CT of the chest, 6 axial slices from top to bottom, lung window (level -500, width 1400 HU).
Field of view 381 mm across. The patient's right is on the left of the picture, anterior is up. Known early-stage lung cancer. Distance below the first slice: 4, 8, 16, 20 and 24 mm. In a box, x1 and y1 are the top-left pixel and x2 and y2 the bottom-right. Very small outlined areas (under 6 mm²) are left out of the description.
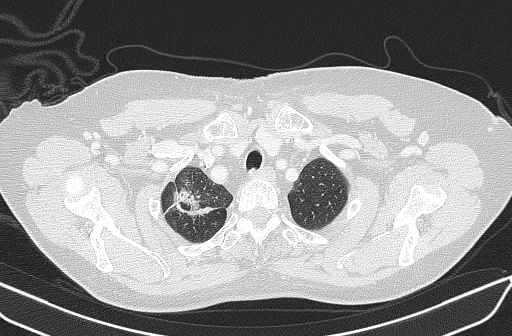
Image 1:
There is a solid lesion within the upper right lung, with aerated lung around it, measuring about 25 by 21 mm on this slice. Its bounding box is x1=171 y1=183 x2=201 y2=215.
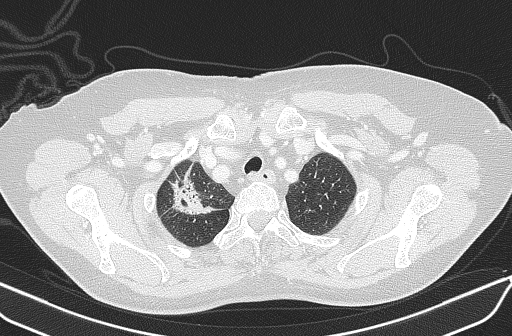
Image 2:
The solid mass measures about 34 x 27 mm here. Location on the image: x1=169 y1=177 x2=207 y2=215.
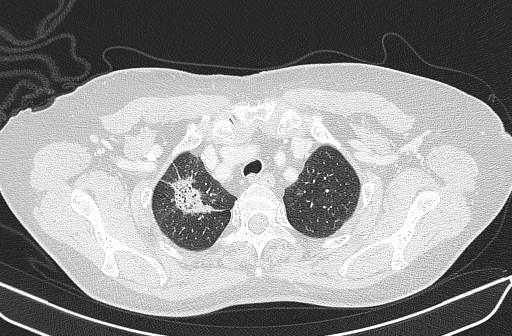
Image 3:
It measures about 36 x 28 mm on this slice. Location on the image: x1=171 y1=177 x2=211 y2=218.
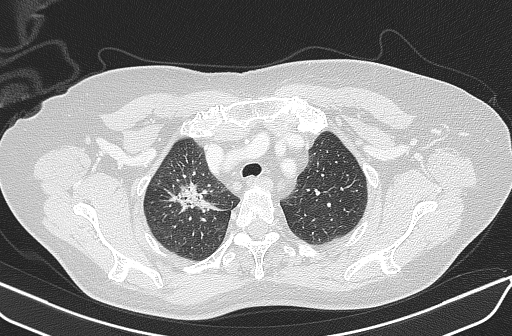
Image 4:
At this level it is about 27 x 22 mm. Location on the image: x1=169 y1=183 x2=203 y2=209.
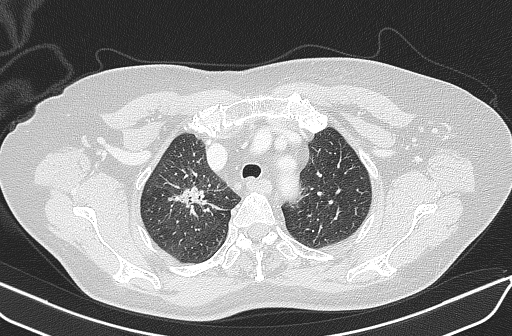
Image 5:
At this level it is about 29 x 16 mm. Its bounding box is x1=169 y1=187 x2=207 y2=206.
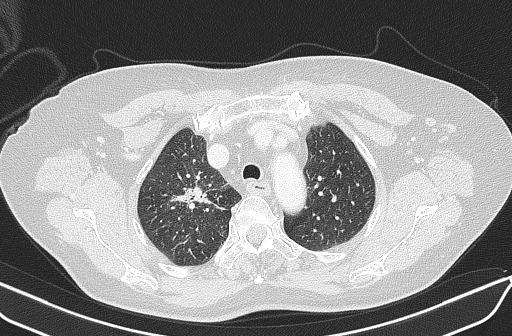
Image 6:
The lesion measures about 2.8 x 1.7 cm here. Position: x1=171 y1=187 x2=207 y2=208.
IMPRESSION: Solid mass measuring 36 x 28 mm on its widest slice and 35 mm from top to bottom, volume about 13 mL. This is the known early-stage lung cancer.